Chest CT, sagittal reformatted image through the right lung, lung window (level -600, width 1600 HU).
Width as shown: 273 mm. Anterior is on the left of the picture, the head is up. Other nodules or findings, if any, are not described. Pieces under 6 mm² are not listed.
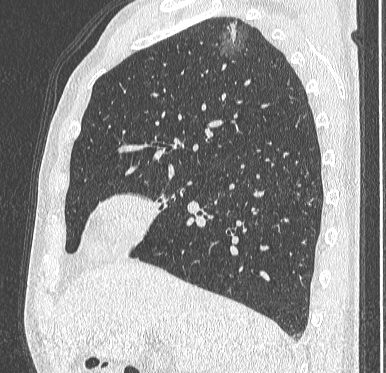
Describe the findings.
A nodule is seen in the upper right lung, surrounded by aerated lung; it measures about 27 x 22 mm here. Suspicious for primary lung cancer.